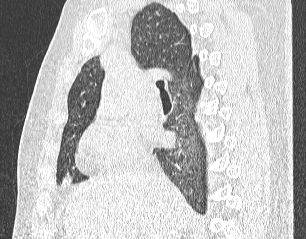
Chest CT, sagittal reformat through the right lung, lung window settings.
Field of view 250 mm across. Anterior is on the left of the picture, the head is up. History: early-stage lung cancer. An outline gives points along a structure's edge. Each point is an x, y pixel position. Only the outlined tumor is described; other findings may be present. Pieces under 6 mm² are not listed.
A nodule is seen within the mid right lung, toward the back; it measures about 11 x 9 mm here. Only the margin of the tumor lies in this plane. Its outline runs through (196, 110) (199, 111) (200, 113) (202, 113) (203, 115) (206, 113) (204, 118) (201, 115) (200, 118) (196, 120) (194, 114) (194, 111).